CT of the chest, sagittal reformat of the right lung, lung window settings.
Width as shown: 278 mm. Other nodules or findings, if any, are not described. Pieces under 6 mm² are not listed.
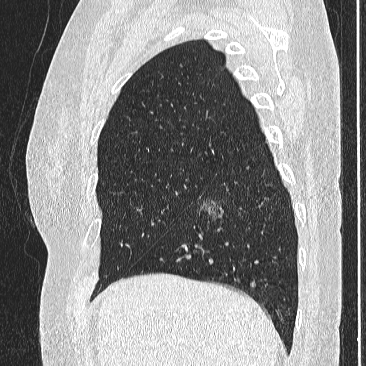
FINDINGS: Nodule within the right lung, with aerated lung around it, about 1.8 x 1.1 cm in this plane.
Summary: Primary lung cancer should be considered.